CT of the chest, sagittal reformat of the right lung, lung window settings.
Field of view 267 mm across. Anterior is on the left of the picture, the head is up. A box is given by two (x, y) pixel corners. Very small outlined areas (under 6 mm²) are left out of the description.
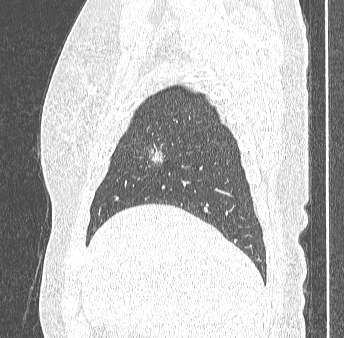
On this image: This plane shows a nodule in the right lung, surrounded by aerated lung, about 2.1 x 1.3 cm. It lies within (148, 144)-(163, 170).
Impression: Primary lung cancer should be considered.